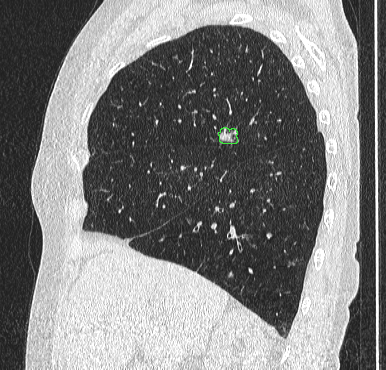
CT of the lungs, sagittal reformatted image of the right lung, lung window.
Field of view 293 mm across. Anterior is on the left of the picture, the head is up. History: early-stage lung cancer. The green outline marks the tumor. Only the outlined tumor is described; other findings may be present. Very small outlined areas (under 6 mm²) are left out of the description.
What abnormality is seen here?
This plane shows a nodule within the mid right lung, with aerated lung around it, about 15 x 13 mm. This is the known early-stage lung cancer.